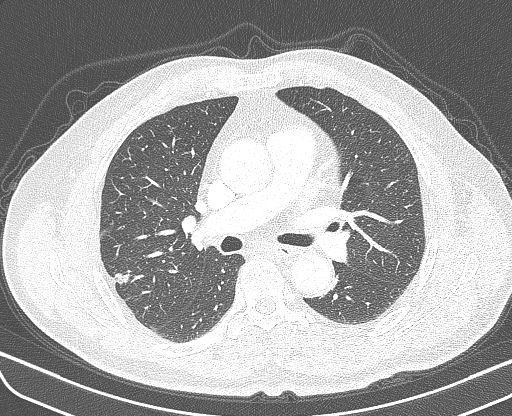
CT of the chest, axial slice at the level of the middle lung zones, lung window settings.
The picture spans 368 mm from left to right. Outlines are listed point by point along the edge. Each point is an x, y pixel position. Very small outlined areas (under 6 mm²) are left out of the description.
Findings: There is a solid nodule within the mid right lung, posteriorly, measuring about 1.6 x 1.2 cm on this slice. Its edge follows (129, 270) (132, 271) (133, 273) (131, 277) (133, 278) (133, 281) (126, 285) (125, 283) (118, 284) (115, 283) (114, 281) (115, 274) (122, 272) (123, 275) (124, 272).
Conclusion: Primary lung cancer should be considered.